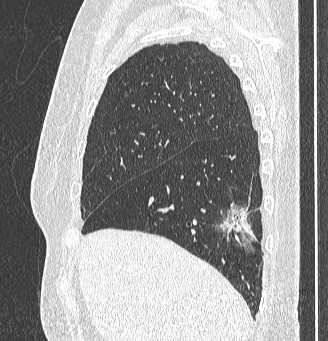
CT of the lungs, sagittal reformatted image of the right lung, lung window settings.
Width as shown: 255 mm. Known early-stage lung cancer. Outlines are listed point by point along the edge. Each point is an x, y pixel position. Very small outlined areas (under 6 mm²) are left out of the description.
On this image: A nodule is seen in the lower right lung, surrounded by aerated lung, toward the back; it measures about 30 by 23 mm here. Its outline runs through (230, 206) (247, 206) (248, 212) (248, 215) (245, 220) (249, 224) (249, 229) (240, 229) (234, 237) (227, 237) (225, 230) (221, 228) (221, 225) (224, 220) (224, 216) (226, 215) (226, 212) (229, 210).
Impression: This is the known early-stage lung cancer.